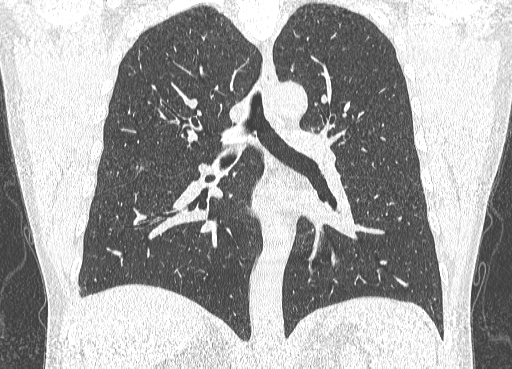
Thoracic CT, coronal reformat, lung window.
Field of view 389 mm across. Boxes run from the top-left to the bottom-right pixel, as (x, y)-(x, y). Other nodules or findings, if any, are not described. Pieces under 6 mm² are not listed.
Nodule within the mid right lung, with aerated lung around it, about 11 by 7 mm in this plane. Its bounding box is (136, 165)-(148, 173). Primary lung cancer should be considered.